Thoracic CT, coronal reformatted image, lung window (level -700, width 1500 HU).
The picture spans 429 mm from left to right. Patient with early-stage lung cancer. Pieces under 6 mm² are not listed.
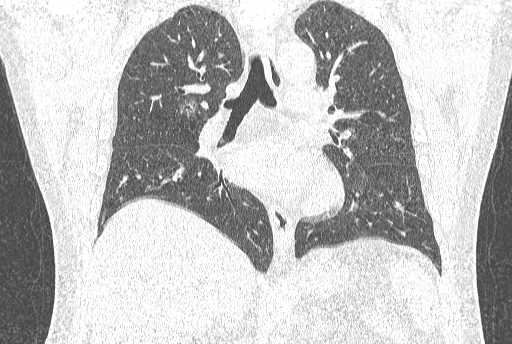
Findings: There is a nodule within the right lung, with aerated lung around it, measuring about 2.1 x 1.8 cm on this plane.
IMPRESSION: This is the known early-stage lung cancer.